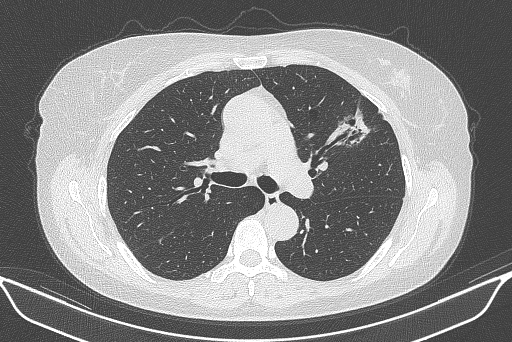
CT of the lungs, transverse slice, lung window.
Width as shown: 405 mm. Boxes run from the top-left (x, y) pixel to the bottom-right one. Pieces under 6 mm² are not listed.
- Findings: Mass in the left lung, surrounded by aerated lung, about 3.2 x 2.5 cm in this plane.
- Position: It lies within (337, 114) to (368, 146).
- Impression: Concerning for primary lung cancer.